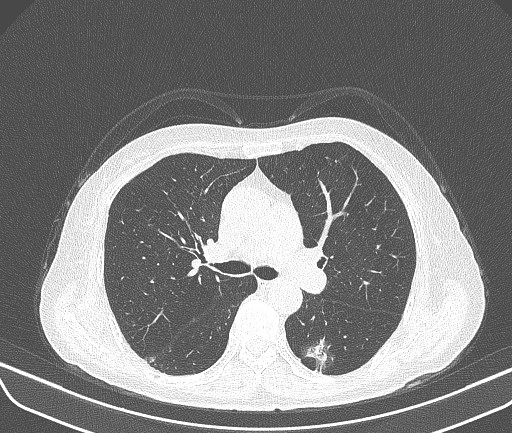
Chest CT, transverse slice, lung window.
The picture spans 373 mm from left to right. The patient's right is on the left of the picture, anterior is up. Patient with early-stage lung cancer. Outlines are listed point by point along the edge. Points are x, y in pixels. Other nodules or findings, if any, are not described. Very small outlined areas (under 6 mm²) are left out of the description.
{"findings": "A nodule is seen within the mid left lung, toward the back; it measures about 24 by 23 mm here.", "position": "Its outline runs through 321,339 325,341 327,347 326,350 332,353 332,355 326,360 326,367 324,369 320,369 315,364 315,360 313,358 308,359 306,357 303,359 301,357 307,346 312,344 317,345.", "impression": "In keeping with the known early-stage lung cancer."}